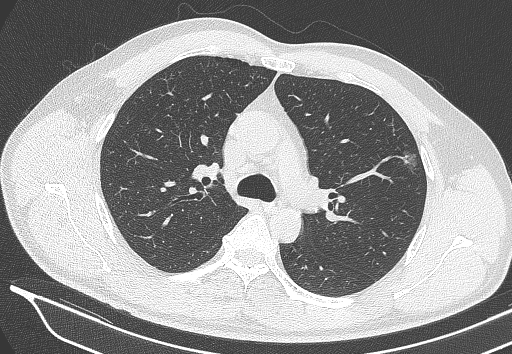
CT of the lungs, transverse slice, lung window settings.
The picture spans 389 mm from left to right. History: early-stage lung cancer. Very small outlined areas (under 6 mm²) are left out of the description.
Findings: A nodule is seen in the left lung, surrounded by aerated lung; it measures about 1.5 x 1.3 cm here.
Summary: In keeping with the known early-stage lung cancer.